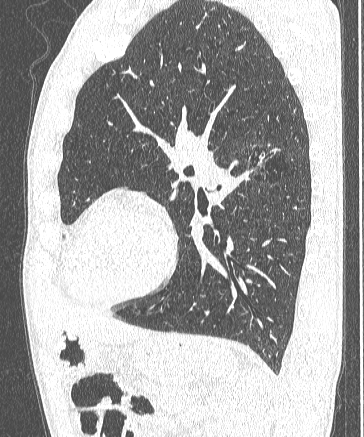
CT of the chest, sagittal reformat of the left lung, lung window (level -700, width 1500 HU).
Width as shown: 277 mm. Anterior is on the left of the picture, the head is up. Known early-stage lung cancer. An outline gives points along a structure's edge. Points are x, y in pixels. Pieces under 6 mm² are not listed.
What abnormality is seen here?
A nodule is seen in the mid left lung, surrounded by aerated lung, posteriorly; it measures about 13 by 9 mm here. Only the margin of the tumor lies in this plane.
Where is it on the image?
Its edge follows (251, 154) (266, 154) (266, 160) (261, 160) (259, 162) (256, 160) (251, 160).